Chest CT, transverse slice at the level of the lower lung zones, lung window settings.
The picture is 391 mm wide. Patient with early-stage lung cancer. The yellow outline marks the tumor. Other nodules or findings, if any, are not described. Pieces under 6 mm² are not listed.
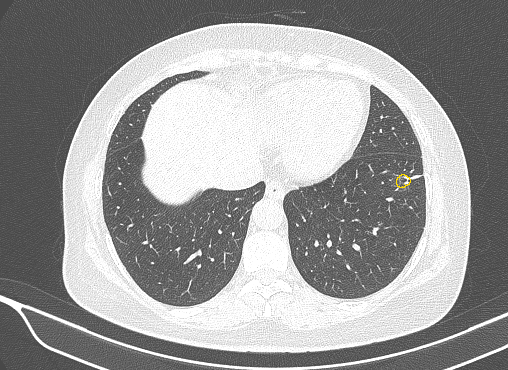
Findings: Nodule in the lower left lung, surrounded by aerated lung, about 10 by 9 mm in this plane. The tumor is larger on the slices above.